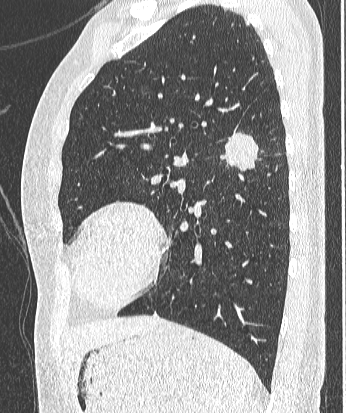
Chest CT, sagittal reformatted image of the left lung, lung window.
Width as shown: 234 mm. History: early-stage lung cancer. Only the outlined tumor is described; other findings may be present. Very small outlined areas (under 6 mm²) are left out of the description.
{"findings": "A solid nodule is seen in the mid left lung, surrounded by aerated lung, posteriorly; it measures about 30 by 26 mm here.", "impression": "This is the known early-stage lung cancer."}